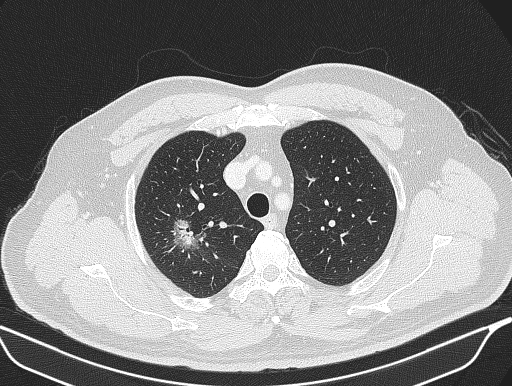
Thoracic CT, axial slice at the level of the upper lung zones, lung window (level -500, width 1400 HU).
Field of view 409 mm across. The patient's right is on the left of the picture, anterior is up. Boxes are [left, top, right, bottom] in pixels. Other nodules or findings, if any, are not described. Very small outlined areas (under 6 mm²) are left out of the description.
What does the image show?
Mass within the upper right lung, with aerated lung around it, about 3.0 x 2.3 cm in this plane. Primary lung cancer should be considered.
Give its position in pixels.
Its bounding box is [170, 219, 201, 250].